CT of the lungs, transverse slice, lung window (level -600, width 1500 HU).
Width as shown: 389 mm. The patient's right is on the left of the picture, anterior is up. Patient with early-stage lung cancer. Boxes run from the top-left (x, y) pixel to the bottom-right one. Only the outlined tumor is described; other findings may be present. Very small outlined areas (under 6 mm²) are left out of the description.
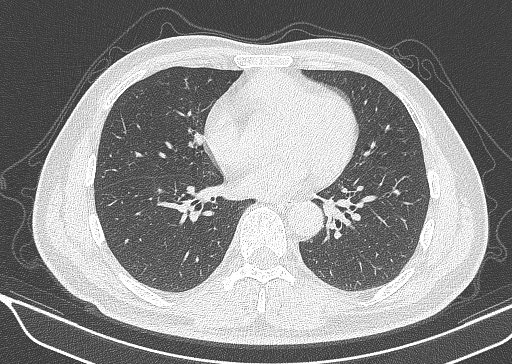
There is a nodule in the right lung, surrounded by aerated lung, measuring about 8 by 6 mm on this slice. This slice lies near the upper end of the tumor. Its bounding box is (155, 188) to (162, 196).